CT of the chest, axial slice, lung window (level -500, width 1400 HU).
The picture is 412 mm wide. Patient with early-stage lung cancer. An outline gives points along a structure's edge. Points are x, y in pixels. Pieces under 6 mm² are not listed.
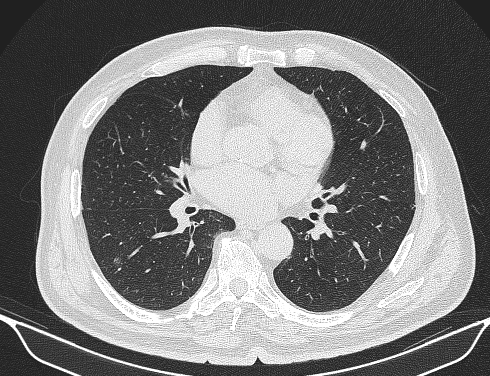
On this image: A lesion is seen within the right lung, with aerated lung around it, posteriorly; it measures about 17 x 14 mm here. The tumor is larger on the slices above. Its edge follows 117,256 119,256 123,259 125,265 120,271 114,274 112,273 108,266.